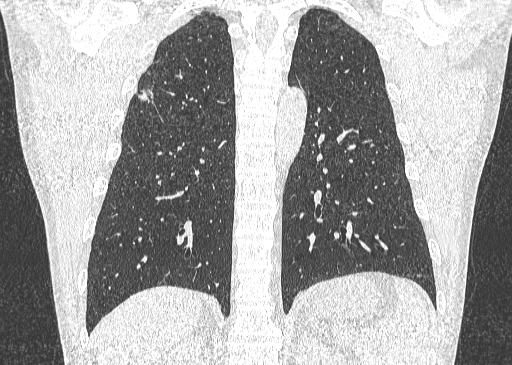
Thoracic CT, coronal reconstruction, lung window (level -600, width 1500 HU).
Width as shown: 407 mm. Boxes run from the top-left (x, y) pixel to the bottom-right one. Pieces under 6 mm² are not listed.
On this image: This plane shows a nodule in the upper right lung, surrounded by aerated lung, about 1.9 x 1.6 cm. Position: (137, 83) to (154, 102).
IMPRESSION: Concerning for primary lung cancer.